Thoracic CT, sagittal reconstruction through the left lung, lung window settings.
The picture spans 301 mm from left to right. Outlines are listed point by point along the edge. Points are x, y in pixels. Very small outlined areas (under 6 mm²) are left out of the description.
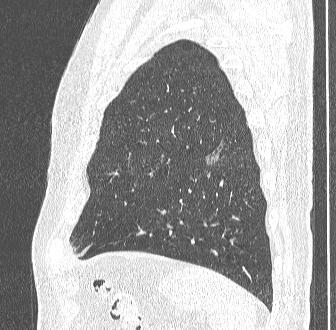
There is a nodule in the mid left lung, surrounded by aerated lung, toward the back, measuring about 29 x 17 mm on this plane. Its edge follows 220,140 224,140 225,141 224,145 225,157 222,158 222,161 217,166 207,166 205,163 206,154 212,152 213,150 215,150 217,148 217,144. Primary lung cancer should be considered.